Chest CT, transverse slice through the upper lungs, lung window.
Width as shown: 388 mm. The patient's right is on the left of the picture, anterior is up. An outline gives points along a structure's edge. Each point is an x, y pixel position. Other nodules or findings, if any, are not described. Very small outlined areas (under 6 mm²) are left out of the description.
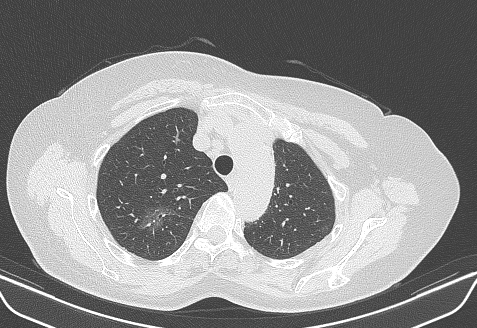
On this image: This slice shows a lesion in the upper right lung, surrounded by aerated lung, posteriorly, about 2.6 x 1.8 cm. Outline: 156,209 163,209 167,212 171,210 166,214 169,219 162,228 152,227 148,229 144,224 144,217 149,212 153,212.
Conclusion: Concerning for primary lung cancer.